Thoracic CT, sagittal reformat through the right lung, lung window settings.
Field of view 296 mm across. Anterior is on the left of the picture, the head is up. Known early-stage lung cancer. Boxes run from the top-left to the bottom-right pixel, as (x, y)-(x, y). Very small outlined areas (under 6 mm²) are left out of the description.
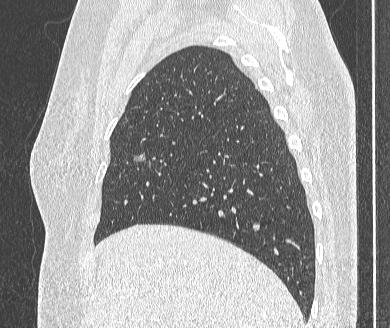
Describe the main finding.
This plane shows a nodule in the mid right lung, surrounded by aerated lung, toward the front, about 11 x 10 mm. In keeping with the known early-stage lung cancer.
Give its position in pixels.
Location on the image: (134, 154)-(145, 164).